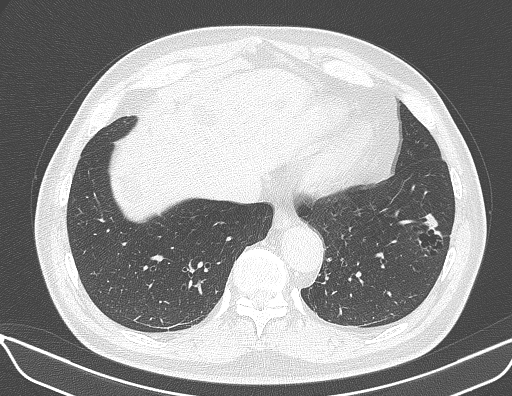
Chest CT, axial slice, lung window settings.
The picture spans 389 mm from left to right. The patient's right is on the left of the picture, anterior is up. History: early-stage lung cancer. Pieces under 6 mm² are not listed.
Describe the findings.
Mass within the lower left lung, with aerated lung around it, about 35 by 25 mm in this plane. This is the known early-stage lung cancer.